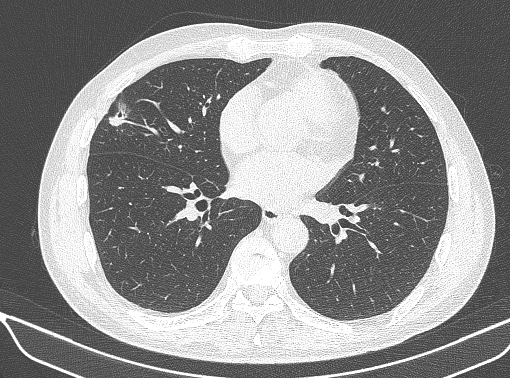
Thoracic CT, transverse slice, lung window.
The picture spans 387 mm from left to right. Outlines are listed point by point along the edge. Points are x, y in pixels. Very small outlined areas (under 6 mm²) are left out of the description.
On this image: This slice shows a solid nodule in the right lung, surrounded by aerated lung, anteriorly, about 1.8 x 1.5 cm. Outline: 121,107 124,108 127,114 126,117 130,120 130,122 128,124 124,123 121,125 111,124 108,119 109,116 115,112 117,113 119,108.
Summary: Primary lung cancer should be considered.